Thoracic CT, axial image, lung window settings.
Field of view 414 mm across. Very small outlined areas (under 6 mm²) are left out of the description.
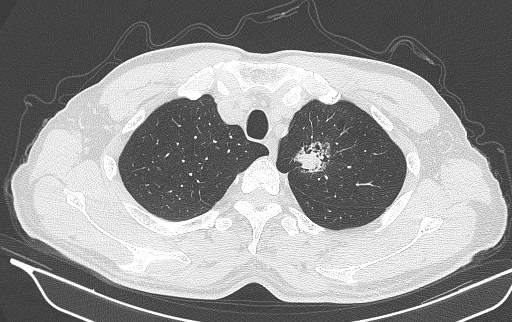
A mass is seen in the upper left lung; it measures about 33 x 26 mm here. Concerning for primary lung cancer.